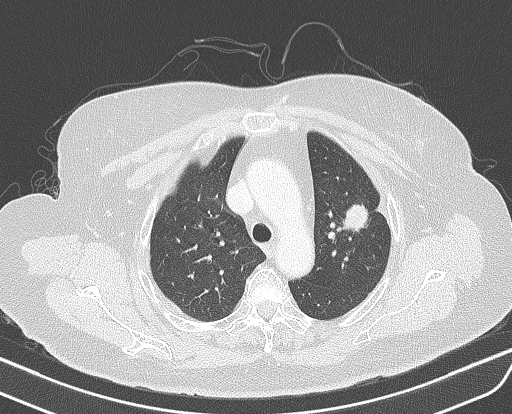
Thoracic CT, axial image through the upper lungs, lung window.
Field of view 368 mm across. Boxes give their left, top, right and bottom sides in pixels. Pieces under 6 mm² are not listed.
{"findings": "Lesion within the upper left lung, with aerated lung around it, about 20 x 18 mm in this plane. This slice lies near the upper end of the tumor.", "position": "left=343, top=204, right=369, bottom=230."}